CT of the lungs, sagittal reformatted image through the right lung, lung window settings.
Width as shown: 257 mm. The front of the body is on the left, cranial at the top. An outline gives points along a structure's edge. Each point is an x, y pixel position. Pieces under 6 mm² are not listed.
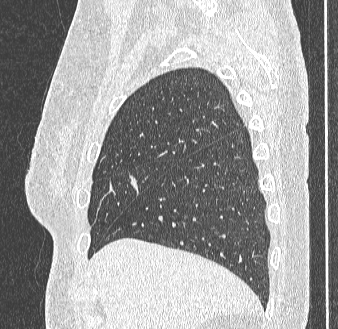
{"findings": "This plane shows a nodule within the right lung, with aerated lung around it, about 10 x 7 mm. This plane passes near the tumor's edge.", "position": "Its outline runs through 131,174 135,176 135,178 137,179 137,185 131,185 130,183."}